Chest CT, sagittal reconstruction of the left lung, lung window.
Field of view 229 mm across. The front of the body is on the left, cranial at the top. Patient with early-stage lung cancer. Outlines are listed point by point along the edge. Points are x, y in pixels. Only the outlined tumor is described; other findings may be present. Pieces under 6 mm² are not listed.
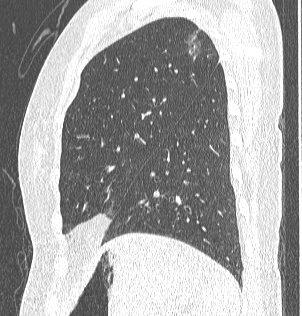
Findings: This plane shows a nodule within the upper left lung, with aerated lung around it, posteriorly, about 22 by 13 mm. Its outline runs through 193,29 197,30 201,43 201,49 198,53 198,56 189,56 188,53 186,52 186,46 189,40 189,32 190,30.
Conclusion: This is the known early-stage lung cancer.